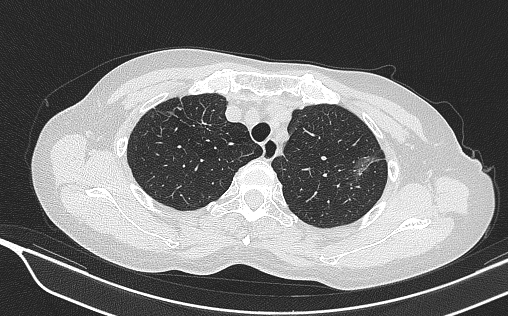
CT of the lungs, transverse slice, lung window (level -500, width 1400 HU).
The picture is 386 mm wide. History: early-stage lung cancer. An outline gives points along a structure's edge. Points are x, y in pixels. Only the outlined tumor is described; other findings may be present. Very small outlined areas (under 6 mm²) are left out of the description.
FINDINGS: A nodule is seen in the upper left lung, surrounded by aerated lung; it measures about 26 by 19 mm here. Outline: 365,156 370,157 373,156 377,160 369,168 364,180 361,183 359,182 356,183 351,179 345,170 346,167 345,164 347,162 352,162.
IMPRESSION: In keeping with the known early-stage lung cancer.